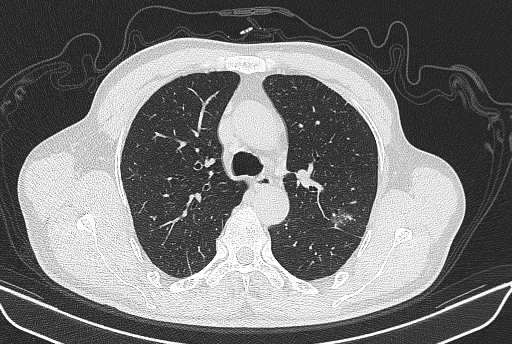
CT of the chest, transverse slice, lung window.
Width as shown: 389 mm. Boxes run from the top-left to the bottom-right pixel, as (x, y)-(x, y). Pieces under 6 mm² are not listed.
FINDINGS: A nodule is seen within the left lung, with aerated lung around it, toward the back; it measures about 19 x 13 mm here. Its bounding box is (334, 210)-(355, 227).
Conclusion: Primary lung cancer should be considered.